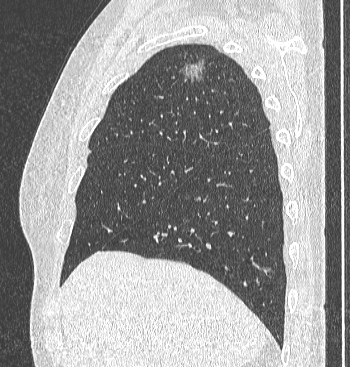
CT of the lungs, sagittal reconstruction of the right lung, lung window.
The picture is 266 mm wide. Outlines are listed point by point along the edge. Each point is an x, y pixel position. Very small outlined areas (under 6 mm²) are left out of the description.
Description: Nodule within the right lung, with aerated lung around it, about 19 by 18 mm in this plane. Outline: 189,62 202,62 203,70 201,74 202,78 200,81 198,79 197,81 195,81 194,79 193,81 191,79 190,81 188,81 182,74 182,68 184,68 186,64.
Conclusion: Primary lung cancer should be considered.